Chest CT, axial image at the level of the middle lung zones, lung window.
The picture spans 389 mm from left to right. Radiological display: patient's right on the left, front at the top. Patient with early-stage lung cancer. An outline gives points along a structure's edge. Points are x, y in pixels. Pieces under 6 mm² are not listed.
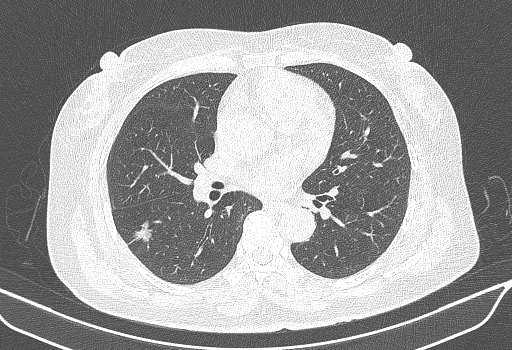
This slice shows a nodule in the mid right lung, surrounded by aerated lung, toward the back, about 1.9 x 1.7 cm. Its edge follows (143, 223) (148, 223) (150, 225) (151, 229) (154, 232) (153, 236) (155, 240) (153, 242) (145, 241) (143, 242) (141, 240) (138, 243) (135, 243) (133, 241) (134, 239) (133, 235) (139, 229) (140, 225). In keeping with the known early-stage lung cancer.